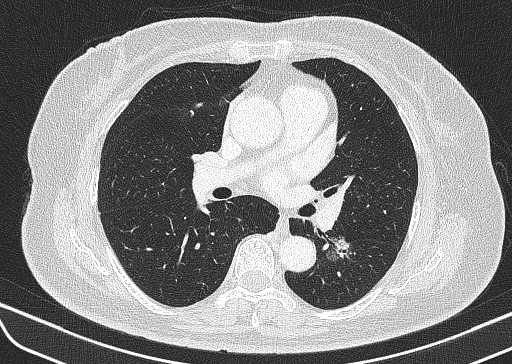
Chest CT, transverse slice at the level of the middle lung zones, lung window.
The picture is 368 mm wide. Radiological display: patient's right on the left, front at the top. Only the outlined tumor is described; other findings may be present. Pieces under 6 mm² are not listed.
- Findings: This slice shows a nodule in the mid left lung, surrounded by aerated lung, posteriorly, about 2.1 x 2.0 cm.
- Impression: Concerning for primary lung cancer.